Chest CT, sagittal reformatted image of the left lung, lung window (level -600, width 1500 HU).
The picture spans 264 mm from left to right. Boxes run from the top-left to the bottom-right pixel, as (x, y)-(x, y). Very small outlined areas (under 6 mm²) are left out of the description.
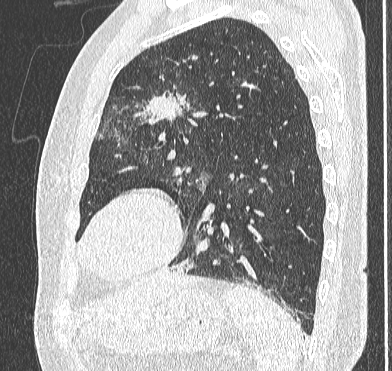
On this image: This plane shows a solid mass within the left lung, with aerated lung around it, about 32 by 22 mm. It lies within (143, 91)-(186, 119).
Impression: Primary lung cancer should be considered.